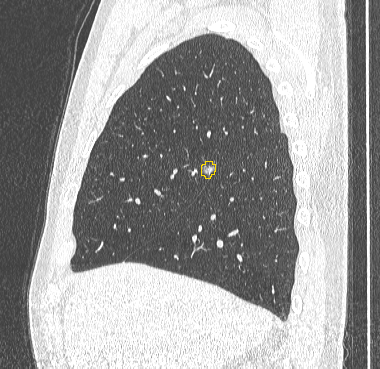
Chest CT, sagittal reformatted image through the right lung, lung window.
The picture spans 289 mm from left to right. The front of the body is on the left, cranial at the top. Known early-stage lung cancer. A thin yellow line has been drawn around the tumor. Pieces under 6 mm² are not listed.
There is a nodule within the mid right lung, with aerated lung around it, measuring about 13 x 10 mm on this plane. This is the known early-stage lung cancer.